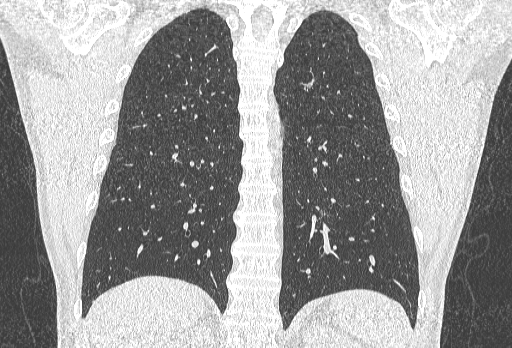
Thoracic CT, coronal reconstruction, lung window.
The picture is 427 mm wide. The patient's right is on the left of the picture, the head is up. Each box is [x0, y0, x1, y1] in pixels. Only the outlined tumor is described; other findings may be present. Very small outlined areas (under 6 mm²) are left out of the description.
Description: This plane shows a nodule in the upper left lung, surrounded by aerated lung, about 12 x 8 mm. Position: [301, 78, 313, 88].
Conclusion: Concerning for primary lung cancer.